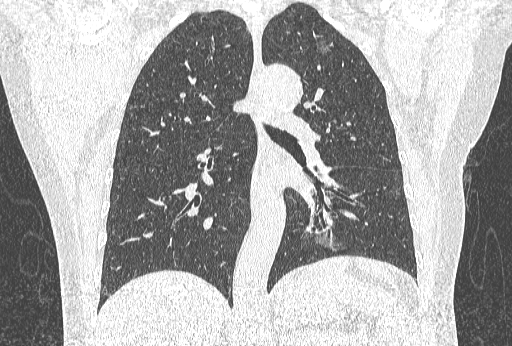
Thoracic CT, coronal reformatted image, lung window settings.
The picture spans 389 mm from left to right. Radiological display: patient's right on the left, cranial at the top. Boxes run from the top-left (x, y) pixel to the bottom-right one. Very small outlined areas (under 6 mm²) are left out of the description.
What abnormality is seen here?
Pure ground-glass nodule within the upper left lung, with aerated lung around it, about 1.2 x 1.2 cm in this plane. Concerning for primary lung cancer.
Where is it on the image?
Position: (317, 41) to (329, 53).